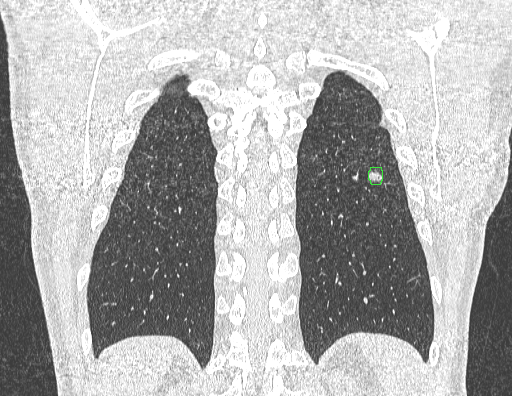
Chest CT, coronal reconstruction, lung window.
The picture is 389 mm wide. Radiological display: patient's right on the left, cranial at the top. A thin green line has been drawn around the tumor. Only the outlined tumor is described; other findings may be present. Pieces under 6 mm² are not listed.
{"findings": "There is a solid nodule within the mid left lung, with aerated lung around it, measuring about 14 x 12 mm on this plane.", "impression": "Suspicious for primary lung cancer."}